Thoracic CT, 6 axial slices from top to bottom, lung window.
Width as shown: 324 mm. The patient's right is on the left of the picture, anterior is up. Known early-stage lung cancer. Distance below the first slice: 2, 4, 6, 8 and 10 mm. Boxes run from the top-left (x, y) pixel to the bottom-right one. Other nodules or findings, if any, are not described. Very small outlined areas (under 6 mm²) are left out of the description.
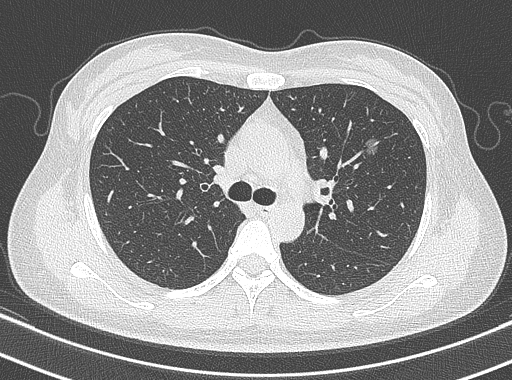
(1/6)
A nodule is seen within the left lung, with aerated lung around it; it measures about 1.2 x 1.1 cm here. Location on the image: (362, 138) to (377, 154).
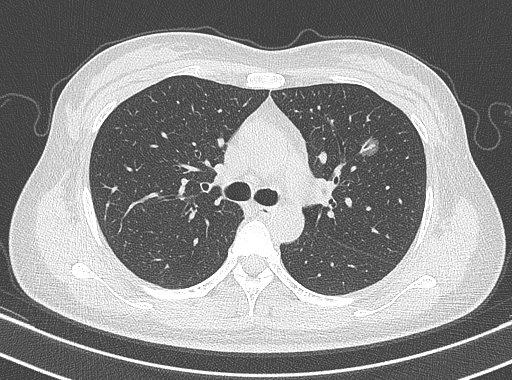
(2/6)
It measures about 14 x 12 mm on this slice. Position: (359, 137) to (379, 156).
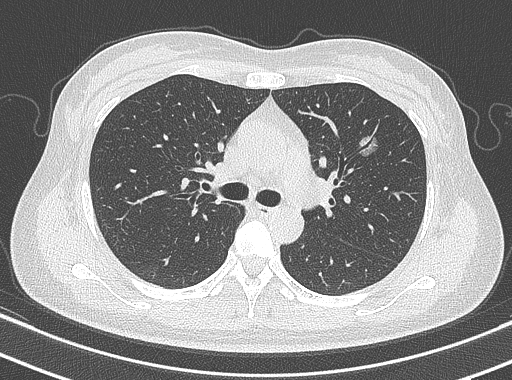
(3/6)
At this level it is about 15 by 13 mm. Position: (356, 136) to (377, 156).
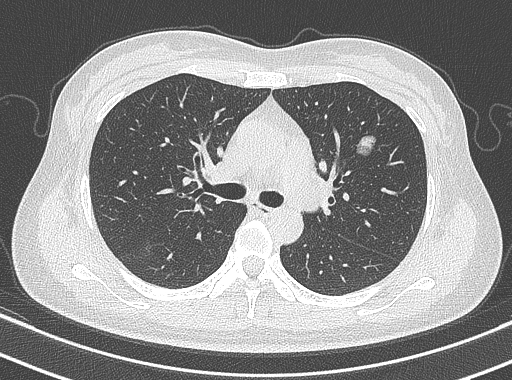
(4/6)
At this level it is about 1.4 x 1.2 cm. It lies within (356, 137) to (375, 154).
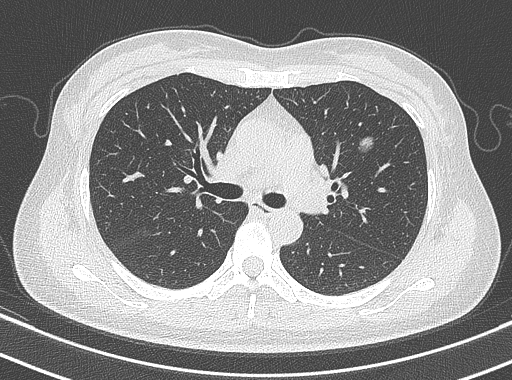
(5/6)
Nodule within the mid left lung, with aerated lung around it, about 13 by 9 mm in this plane. Position: (359, 137) to (373, 153).
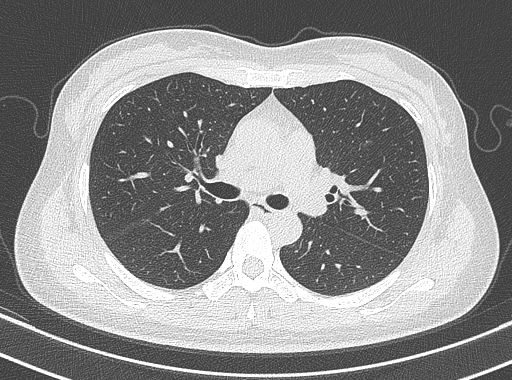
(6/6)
It measures about 8 by 7 mm on this slice. This slice lies near the lower end of the tumor. Position: (360, 141) to (371, 151).
Impression: Nodule measuring 15 x 13 mm on its widest slice and 15 mm from top to bottom, volume about 1.2 mL. In keeping with the known early-stage lung cancer.